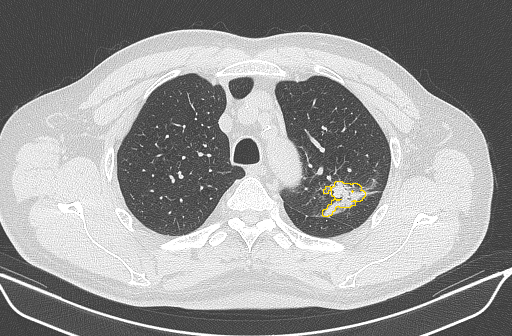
CT of the lungs, axial slice through the upper lungs, lung window (level -600, width 1600 HU).
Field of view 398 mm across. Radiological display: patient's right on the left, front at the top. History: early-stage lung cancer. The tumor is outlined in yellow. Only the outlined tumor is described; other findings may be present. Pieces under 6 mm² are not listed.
The outlined tumor is cut in two separate parts on this slice. The tumor lies within the upper left lung, with aerated lung around it, toward the back. Part 1 measures about 3.7 x 2.2 cm. Part 2 measures about 6 by 4 mm. In keeping with the known early-stage lung cancer.